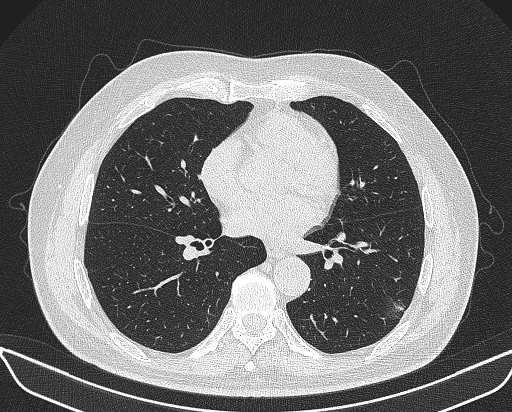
CT of the lungs, 6 axial slices from top to bottom, lung window.
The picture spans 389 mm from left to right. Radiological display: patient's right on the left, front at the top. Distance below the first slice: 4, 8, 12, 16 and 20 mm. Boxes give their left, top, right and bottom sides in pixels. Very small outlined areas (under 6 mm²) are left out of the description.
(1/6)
Nodule within the mid left lung, toward the back, about 16 x 12 mm in this plane.
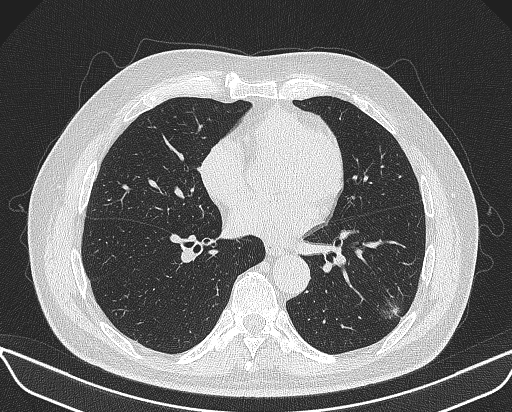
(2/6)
A nodule is seen within the left lung, with aerated lung around it, posteriorly; it measures about 18 by 15 mm here.
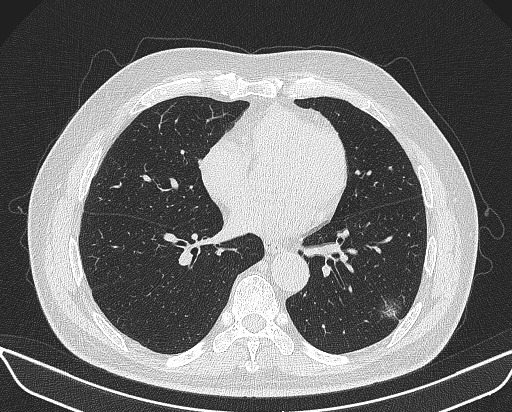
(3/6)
At this level it is about 18 by 17 mm.
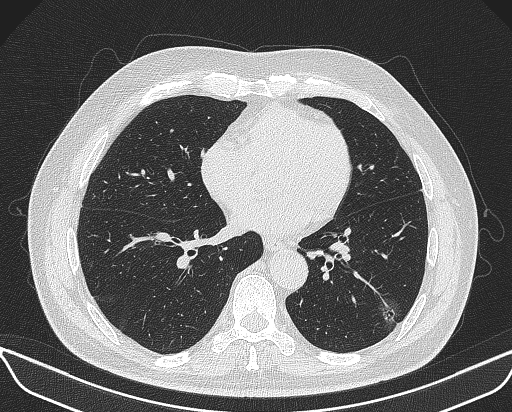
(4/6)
The nodule measures about 19 x 17 mm here.
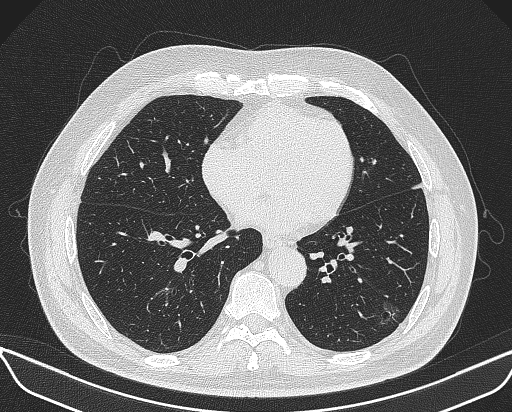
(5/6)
The nodule measures about 17 x 15 mm here.
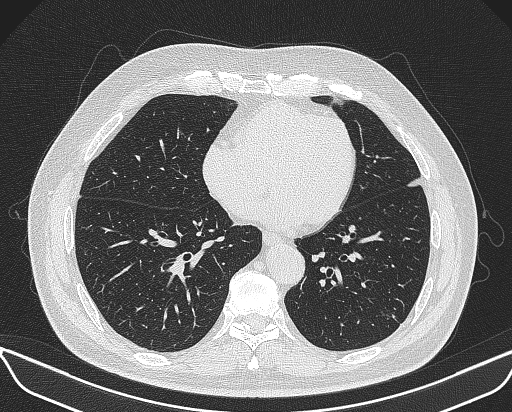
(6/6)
The nodule measures about 10 x 9 mm here. This slice lies near the lower end of the tumor. Its bounding box is left=385, top=308, right=397, bottom=319.
Impression: Nodule measuring 18 x 17 mm on its widest slice and 23 mm from top to bottom, volume about 3.4 mL. Concerning for primary lung cancer.